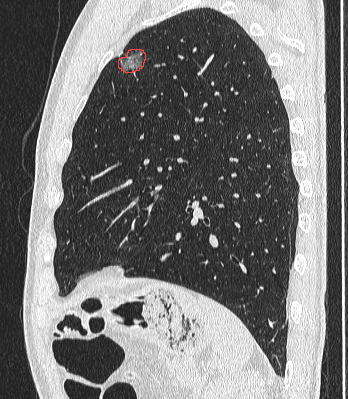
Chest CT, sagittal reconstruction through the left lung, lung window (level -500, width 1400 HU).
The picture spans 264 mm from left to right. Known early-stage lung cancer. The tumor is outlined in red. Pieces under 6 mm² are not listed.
This plane shows a nodule within the upper left lung, with aerated lung around it, toward the front, about 22 by 16 mm. In keeping with the known early-stage lung cancer.